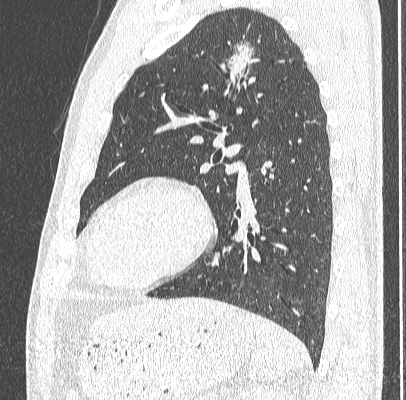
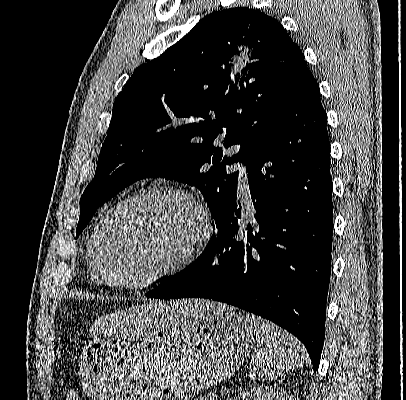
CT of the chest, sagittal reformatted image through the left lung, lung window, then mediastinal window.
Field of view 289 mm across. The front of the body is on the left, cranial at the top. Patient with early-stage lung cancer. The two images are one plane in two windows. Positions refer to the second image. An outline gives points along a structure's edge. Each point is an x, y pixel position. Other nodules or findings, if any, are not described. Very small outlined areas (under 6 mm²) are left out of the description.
On this image: There is a nodule in the upper left lung, surrounded by aerated lung, measuring about 33 x 19 mm on this plane. Outline: 239,38 249,38 250,44 255,49 255,54 253,54 250,59 251,62 250,71 245,72 240,78 232,80 232,73 226,71 227,60 231,58 233,54 234,45.
IMPRESSION: In keeping with the known early-stage lung cancer.